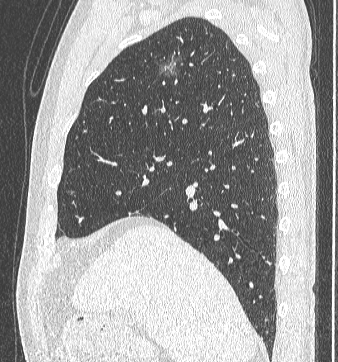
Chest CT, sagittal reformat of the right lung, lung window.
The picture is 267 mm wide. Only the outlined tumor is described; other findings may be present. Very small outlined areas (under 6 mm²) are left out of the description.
FINDINGS: This plane shows a nodule within the upper right lung, with aerated lung around it, about 22 x 17 mm.
Conclusion: Suspicious for primary lung cancer.